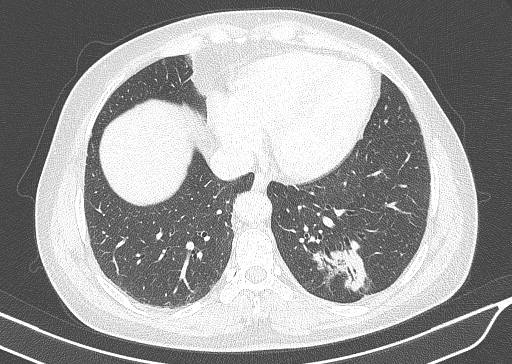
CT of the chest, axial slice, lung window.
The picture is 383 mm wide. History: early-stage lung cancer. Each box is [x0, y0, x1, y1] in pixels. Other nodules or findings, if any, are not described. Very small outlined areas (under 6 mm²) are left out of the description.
- Findings: A mass is seen in the lower left lung, surrounded by aerated lung, toward the back; it measures about 4.1 x 3.4 cm here.
- Position: Its bounding box is [314, 250, 363, 290].
- Impression: In keeping with the known early-stage lung cancer.